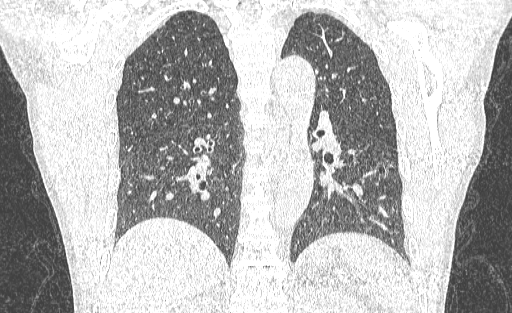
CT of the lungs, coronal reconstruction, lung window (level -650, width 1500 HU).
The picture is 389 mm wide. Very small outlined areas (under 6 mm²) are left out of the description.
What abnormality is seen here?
There is a nodule within the lower left lung, with aerated lung around it, measuring about 1.7 x 1.3 cm on this plane. Primary lung cancer should be considered.